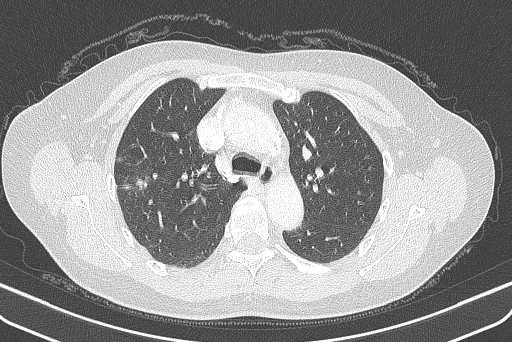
Thoracic CT, series of 5 axial images, cranial to caudal, lung window settings.
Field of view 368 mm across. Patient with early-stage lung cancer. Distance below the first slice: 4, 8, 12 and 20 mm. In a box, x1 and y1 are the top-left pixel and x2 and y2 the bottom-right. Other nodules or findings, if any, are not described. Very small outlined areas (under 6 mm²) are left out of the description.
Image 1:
A nodule is seen in the right lung, surrounded by aerated lung; it measures about 1.2 x 1.1 cm here. The tumor is larger on the slices below. Position: x1=137 y1=175 x2=150 y2=190.
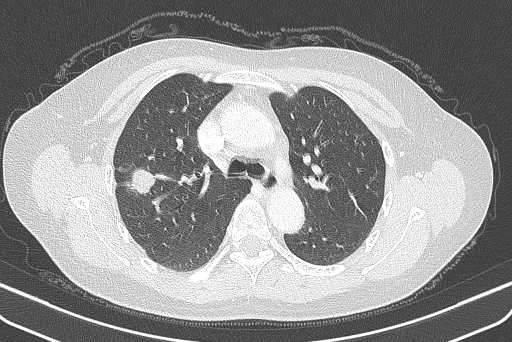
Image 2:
It measures about 21 x 20 mm on this slice. It lies within x1=129 y1=169 x2=156 y2=194.
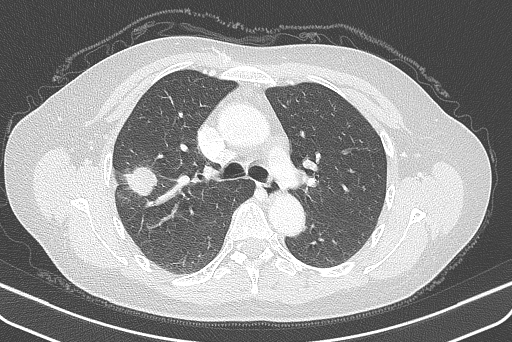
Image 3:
It measures about 23 by 21 mm on this slice. Its bounding box is x1=127 y1=166 x2=157 y2=196.
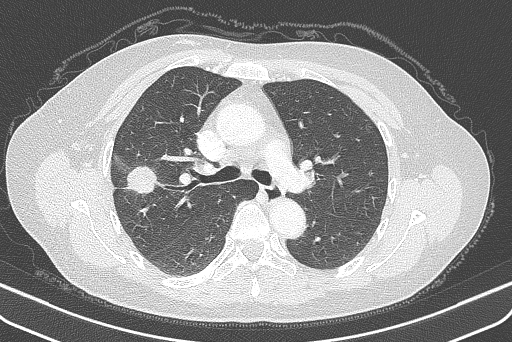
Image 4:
The solid nodule measures about 2.4 x 2.0 cm here. Location on the image: x1=127 y1=166 x2=157 y2=192.
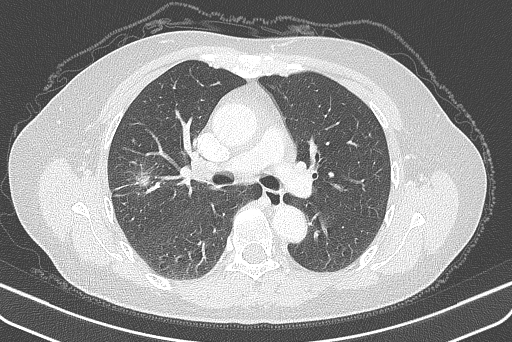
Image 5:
This slice shows a nodule in the mid right lung, surrounded by aerated lung, about 15 x 9 mm. The tumor is larger on the slices above. Location on the image: x1=136 y1=174 x2=154 y2=185.
Summary: Solid nodule measuring 24 x 20 mm on its widest slice and 26 mm from top to bottom, volume about 5.5 mL. In keeping with the known early-stage lung cancer.